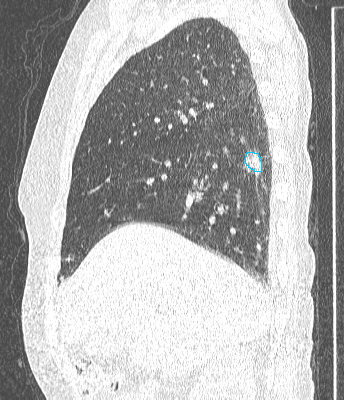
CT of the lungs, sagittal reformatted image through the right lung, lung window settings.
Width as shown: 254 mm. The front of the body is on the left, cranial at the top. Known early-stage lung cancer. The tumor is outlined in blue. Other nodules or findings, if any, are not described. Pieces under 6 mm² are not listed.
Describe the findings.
This plane shows a solid nodule within the right lung, with aerated lung around it, posteriorly, about 16 x 11 mm. This is the known early-stage lung cancer.